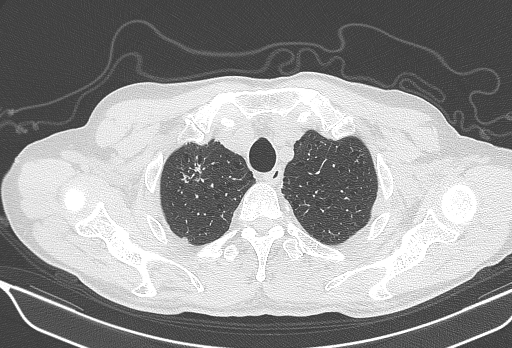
Thoracic CT, series of 6 axial images, cranial to caudal, lung window settings.
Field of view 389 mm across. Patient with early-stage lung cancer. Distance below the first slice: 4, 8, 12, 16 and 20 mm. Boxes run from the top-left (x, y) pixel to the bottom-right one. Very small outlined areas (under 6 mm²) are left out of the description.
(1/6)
A nodule is seen in the upper right lung, surrounded by aerated lung; it measures about 14 x 8 mm here. It lies within (182, 170) to (198, 182).
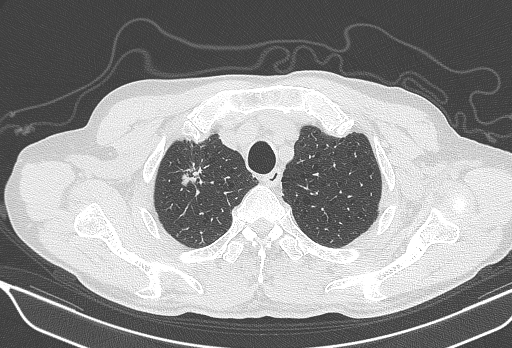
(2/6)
It measures about 16 by 10 mm on this slice.
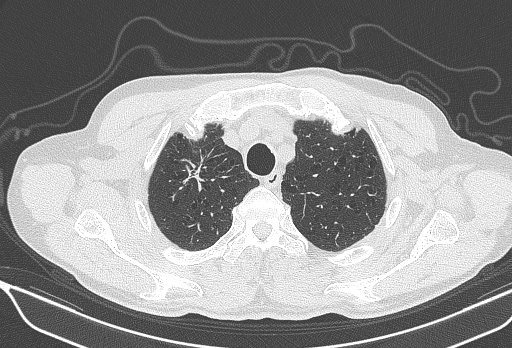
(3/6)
It measures about 1.8 x 1.5 cm on this slice.
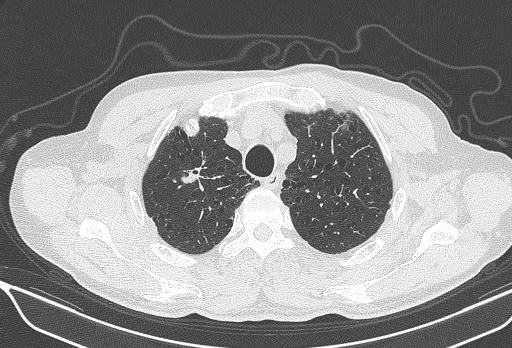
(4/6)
At this level it is about 18 by 13 mm.
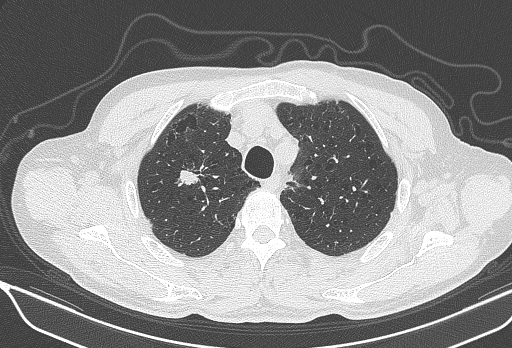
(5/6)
It measures about 21 by 16 mm on this slice.
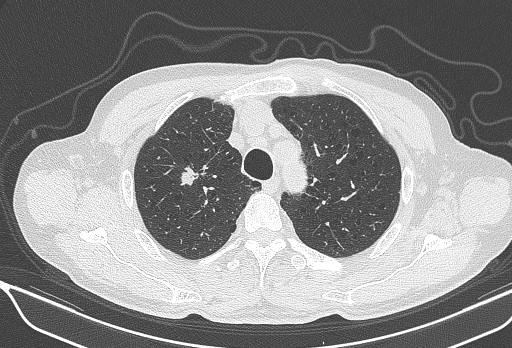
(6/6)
At this level it is about 18 by 13 mm.
Summary: Solid nodule measuring 21 by 16 mm on its widest slice and 25 mm from top to bottom, volume about 3.2 mL. In keeping with the known early-stage lung cancer.